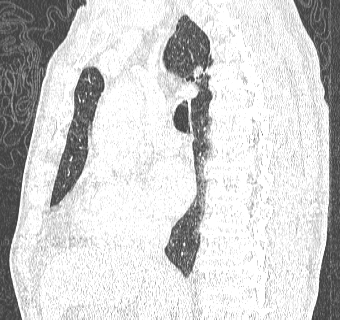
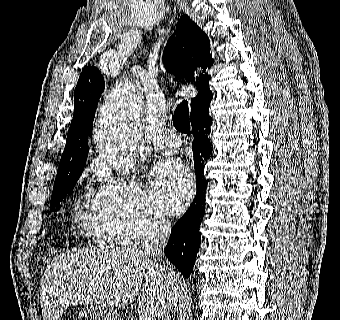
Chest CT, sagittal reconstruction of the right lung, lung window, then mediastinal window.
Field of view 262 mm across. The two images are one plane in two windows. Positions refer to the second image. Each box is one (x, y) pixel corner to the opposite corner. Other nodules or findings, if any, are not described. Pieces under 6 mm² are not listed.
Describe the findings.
There is a solid nodule in the upper right lung, measuring about 16 x 12 mm on this plane. Primary lung cancer should be considered.
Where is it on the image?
It lies within (192, 65) to (204, 83).